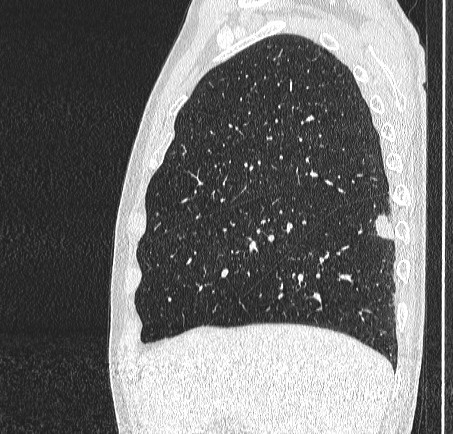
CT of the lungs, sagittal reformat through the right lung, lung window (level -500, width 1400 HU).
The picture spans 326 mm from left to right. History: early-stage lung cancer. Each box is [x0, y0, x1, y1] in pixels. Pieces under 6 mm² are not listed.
A solid nodule is seen in the right lung, posteriorly; it measures about 22 x 16 mm here. It lies within [373, 214, 394, 241]. This is the known early-stage lung cancer.